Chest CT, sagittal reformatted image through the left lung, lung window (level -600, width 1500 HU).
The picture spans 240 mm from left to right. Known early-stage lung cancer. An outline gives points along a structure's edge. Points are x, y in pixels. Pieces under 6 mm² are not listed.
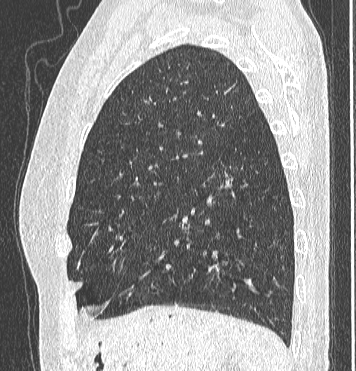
A nodule is seen within the mid left lung, with aerated lung around it, toward the back; it measures about 10 by 6 mm here. This plane passes near the tumor's edge. Its outline runs through 221,182 224,184 232,183 232,189 225,189 224,187 223,189 220,189 219,184.